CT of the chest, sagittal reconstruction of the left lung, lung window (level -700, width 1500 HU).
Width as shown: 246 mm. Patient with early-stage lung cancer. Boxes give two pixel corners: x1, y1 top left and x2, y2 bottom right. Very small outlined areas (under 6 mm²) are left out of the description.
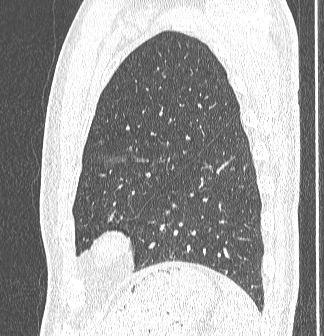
- Findings: Two separate areas of tumor are outlined on this plane. The tumor lies within the mid left lung, with aerated lung around it, toward the front. Part 1 measures about 13 by 10 mm. Part 2 measures about 10 x 8 mm.
- Position: Part 1. It lies within x1=104 y1=151 x2=117 y2=166. Part 2. Location on the image: x1=119 y1=151 x2=128 y2=162.
- Impression: In keeping with the known early-stage lung cancer.